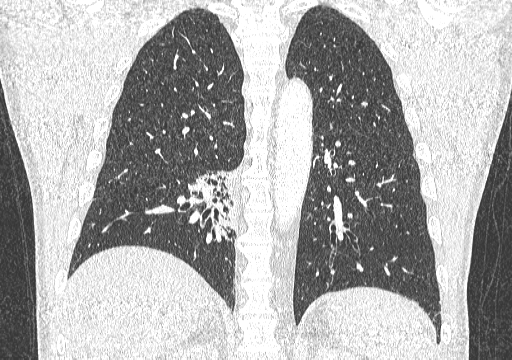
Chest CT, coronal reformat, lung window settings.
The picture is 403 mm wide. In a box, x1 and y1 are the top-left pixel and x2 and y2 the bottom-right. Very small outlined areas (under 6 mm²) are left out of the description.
Findings: There is a mass in the mid right lung, measuring about 3.3 x 1.8 cm on this plane. Location on the image: x1=200 y1=173 x2=237 y2=195.
Summary: Suspicious for primary lung cancer.